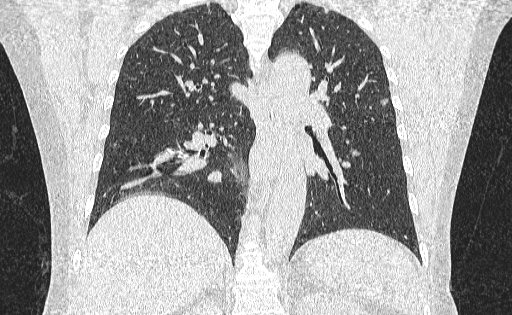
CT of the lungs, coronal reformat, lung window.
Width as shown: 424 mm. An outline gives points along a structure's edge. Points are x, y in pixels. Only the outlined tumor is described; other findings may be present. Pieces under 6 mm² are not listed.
Findings: There is a nodule within the left lung, measuring about 12 by 10 mm on this plane. Its outline runs through (383, 97) (385, 98) (388, 97) (391, 99) (390, 104) (386, 106) (385, 108) (382, 108) (379, 104) (380, 99).
IMPRESSION: Primary lung cancer should be considered.